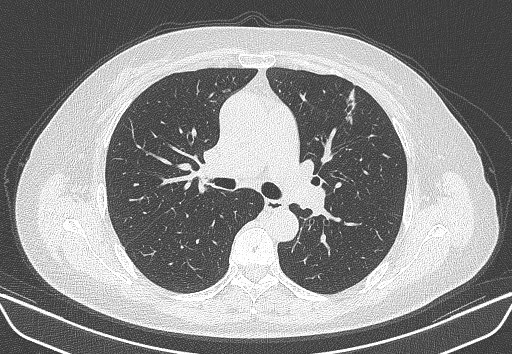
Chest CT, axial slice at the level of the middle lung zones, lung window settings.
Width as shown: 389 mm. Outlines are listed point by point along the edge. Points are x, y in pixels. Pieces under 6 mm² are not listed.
FINDINGS: There is a nodule within the mid left lung, with aerated lung around it, toward the front, measuring about 16 x 11 mm on this slice. Its outline runs through (346, 101) (348, 104) (351, 103) (354, 106) (354, 109) (352, 111) (354, 114) (351, 120) (349, 121) (346, 120) (342, 113) (345, 106) (347, 105) (345, 103).
Summary: Concerning for primary lung cancer.